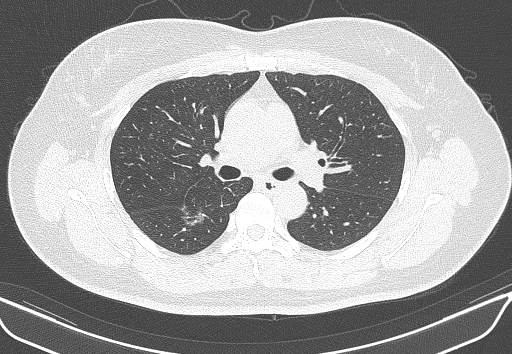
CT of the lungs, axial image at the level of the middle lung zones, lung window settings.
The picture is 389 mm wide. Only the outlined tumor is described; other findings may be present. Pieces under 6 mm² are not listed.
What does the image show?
A nodule is seen within the mid right lung, with aerated lung around it, posteriorly; it measures about 2.2 x 1.7 cm here. Primary lung cancer should be considered.